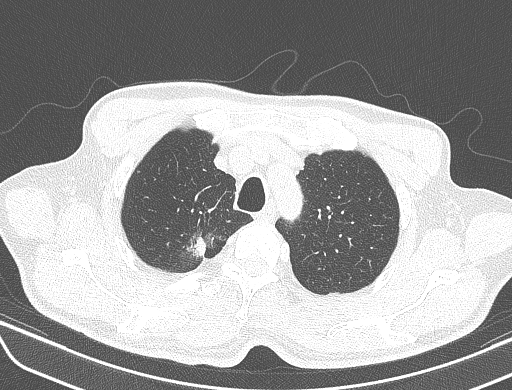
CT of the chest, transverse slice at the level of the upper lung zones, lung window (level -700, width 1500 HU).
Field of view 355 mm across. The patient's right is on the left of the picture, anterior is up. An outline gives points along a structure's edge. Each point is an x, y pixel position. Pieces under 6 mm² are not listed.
- Findings: This slice shows a lesion in the upper right lung, posteriorly, about 28 by 20 mm.
- Position: Its outline runs through (198, 228) (201, 228) (204, 231) (213, 232) (214, 238) (219, 238) (219, 242) (218, 245) (207, 253) (204, 258) (193, 258) (192, 262) (187, 262) (187, 252) (183, 250) (183, 247) (187, 240) (192, 239) (193, 233) (196, 232).
- Impression: Primary lung cancer should be considered.